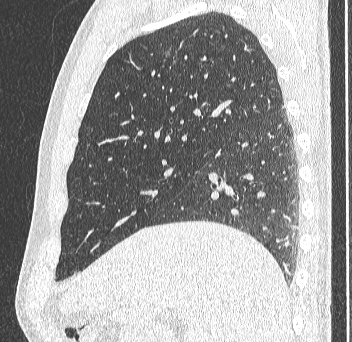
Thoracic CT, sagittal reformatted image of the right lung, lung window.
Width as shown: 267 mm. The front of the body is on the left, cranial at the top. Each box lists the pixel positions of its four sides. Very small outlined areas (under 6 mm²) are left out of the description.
Nodule within the upper right lung, with aerated lung around it, about 9 by 6 mm in this plane. This plane passes near the tumor's edge. Location on the image: left=165, top=47, right=170, bottom=58.